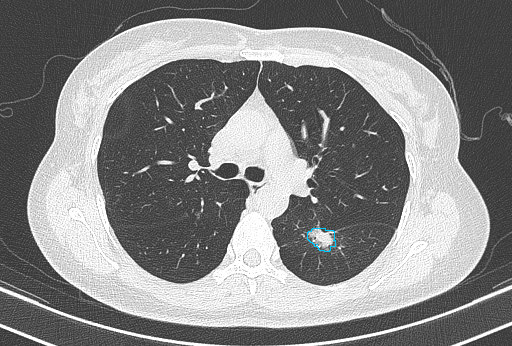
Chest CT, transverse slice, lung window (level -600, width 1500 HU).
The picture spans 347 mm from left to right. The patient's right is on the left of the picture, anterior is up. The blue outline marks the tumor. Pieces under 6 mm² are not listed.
On this image: Nodule in the left lung, surrounded by aerated lung, toward the back, about 2.0 x 1.5 cm in this plane.
Impression: Concerning for primary lung cancer.